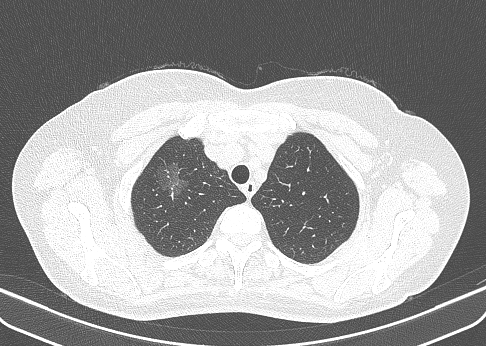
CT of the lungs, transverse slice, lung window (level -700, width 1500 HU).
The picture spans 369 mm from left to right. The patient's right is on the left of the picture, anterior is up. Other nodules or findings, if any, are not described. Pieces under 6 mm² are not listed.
Lesion in the upper right lung, surrounded by aerated lung, about 26 by 25 mm in this plane. Primary lung cancer should be considered.